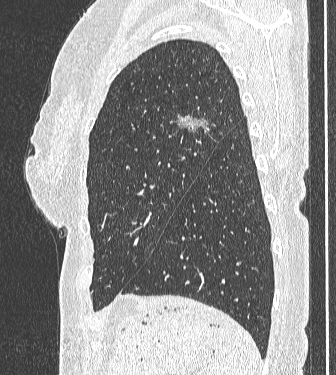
CT of the chest, sagittal reconstruction through the left lung, lung window (level -600, width 1500 HU).
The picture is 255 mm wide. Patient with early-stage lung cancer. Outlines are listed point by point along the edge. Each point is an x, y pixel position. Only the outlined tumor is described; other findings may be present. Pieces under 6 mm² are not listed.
FINDINGS: A nodule is seen within the left lung, with aerated lung around it; it measures about 2.3 x 1.8 cm here. Its outline runs through 178,112 184,113 189,112 191,116 193,115 195,117 196,116 202,117 203,128 200,127 198,131 196,132 183,131 182,129 178,129 179,123.
Summary: This is the known early-stage lung cancer.